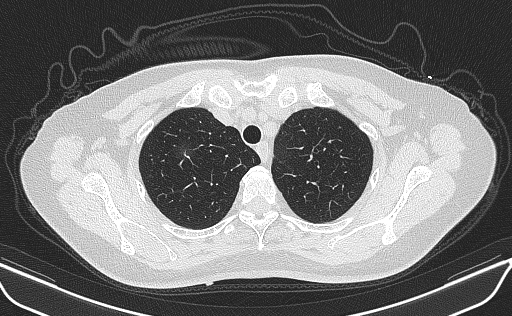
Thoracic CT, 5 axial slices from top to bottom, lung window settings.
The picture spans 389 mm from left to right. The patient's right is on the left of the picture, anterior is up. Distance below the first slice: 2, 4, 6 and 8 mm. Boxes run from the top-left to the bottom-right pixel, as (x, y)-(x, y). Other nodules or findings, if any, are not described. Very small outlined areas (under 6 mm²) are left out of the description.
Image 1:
Nodule within the upper right lung, with aerated lung around it, about 8 by 6 mm in this plane. This slice lies near the upper end of the tumor. It lies within (182, 148)-(188, 157).
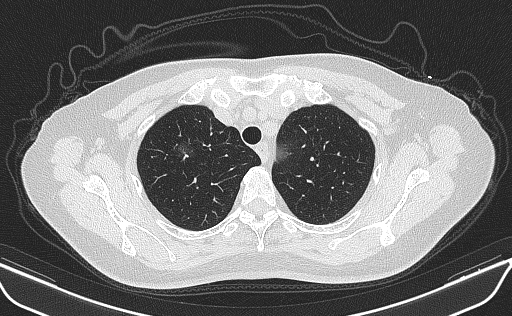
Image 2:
It measures about 1.2 x 1.0 cm on this slice. Position: (178, 145)-(191, 158).
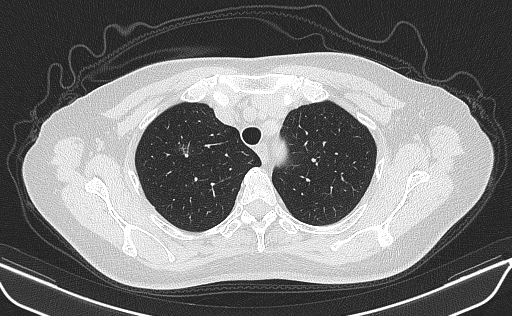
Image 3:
It measures about 13 by 12 mm on this slice. Position: (177, 144)-(192, 158).
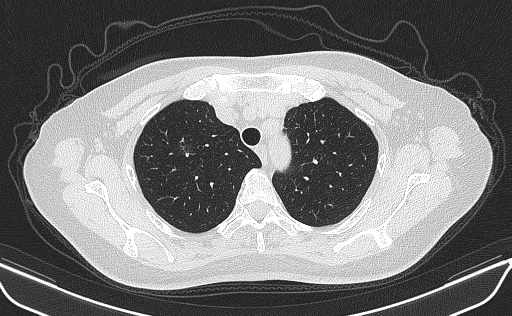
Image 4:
The nodule measures about 12 by 11 mm here. Position: (178, 143)-(191, 157).
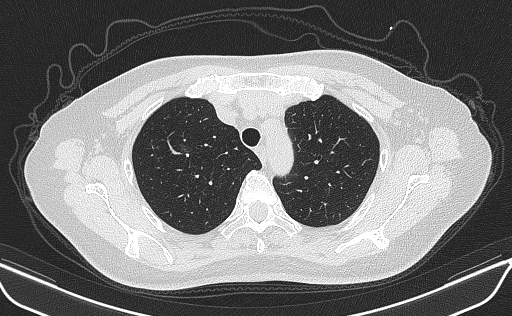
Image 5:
The nodule measures about 12 x 10 mm here. Position: (179, 143)-(191, 156).
IMPRESSION: The nodule measures 13 by 12 mm at its widest and spans 15 mm craniocaudally. Concerning for primary lung cancer.